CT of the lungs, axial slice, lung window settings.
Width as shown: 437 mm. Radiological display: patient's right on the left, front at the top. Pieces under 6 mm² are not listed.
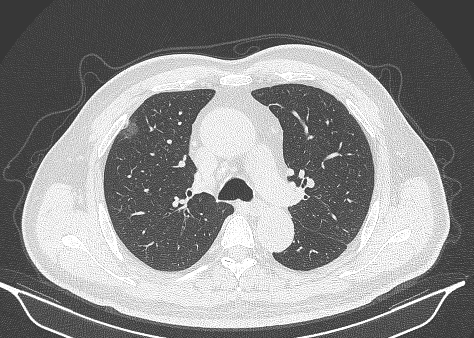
{"findings": "Nodule in the right lung, anteriorly, about 22 by 16 mm in this plane.", "impression": "Suspicious for primary lung cancer."}